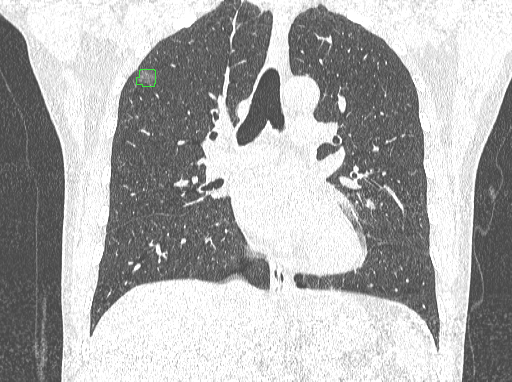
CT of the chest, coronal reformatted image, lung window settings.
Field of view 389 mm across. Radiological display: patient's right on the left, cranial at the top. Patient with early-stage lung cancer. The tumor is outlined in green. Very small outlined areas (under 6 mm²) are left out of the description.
On this image: There is a pure ground-glass nodule in the upper right lung, surrounded by aerated lung, measuring about 17 x 15 mm on this plane.
IMPRESSION: In keeping with the known early-stage lung cancer.